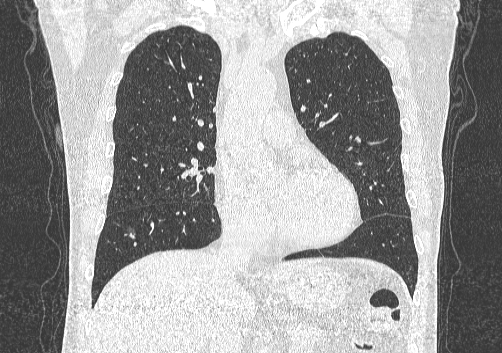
CT of the chest, coronal reformat, lung window settings.
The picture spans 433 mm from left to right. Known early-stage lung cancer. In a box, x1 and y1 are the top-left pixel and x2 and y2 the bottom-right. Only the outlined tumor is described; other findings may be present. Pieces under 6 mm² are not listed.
- Findings: This plane shows a nodule within the lower right lung, with aerated lung around it, about 12 x 8 mm.
- Position: x1=127 y1=227 x2=134 y2=238.
- Impression: This is the known early-stage lung cancer.